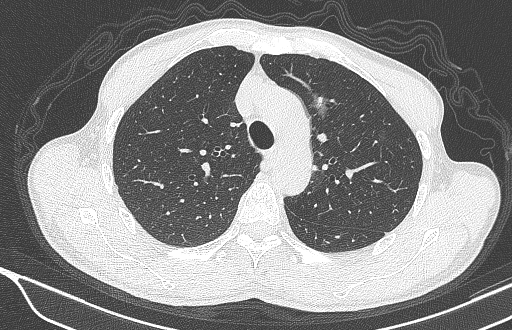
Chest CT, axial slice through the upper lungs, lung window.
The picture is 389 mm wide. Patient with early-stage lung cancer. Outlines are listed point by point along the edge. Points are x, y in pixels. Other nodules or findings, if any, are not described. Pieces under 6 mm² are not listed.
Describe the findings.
This slice shows a nodule in the upper left lung, surrounded by aerated lung, toward the front, about 1.7 x 1.4 cm. This is the known early-stage lung cancer.
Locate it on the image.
Outline: 320,95 325,96 327,98 328,104 327,108 328,111 323,116 320,113 318,113 313,108 312,105 313,97.